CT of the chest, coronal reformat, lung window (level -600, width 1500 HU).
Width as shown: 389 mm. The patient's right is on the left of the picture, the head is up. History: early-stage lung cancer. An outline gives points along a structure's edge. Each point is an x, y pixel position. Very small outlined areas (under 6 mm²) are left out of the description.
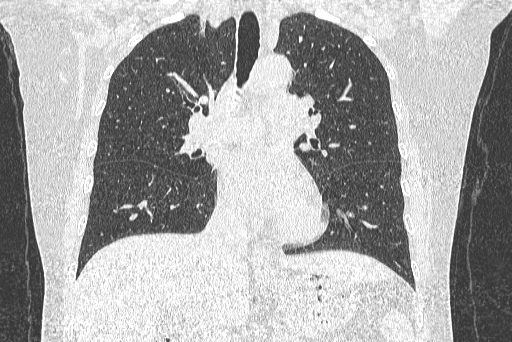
FINDINGS: This plane shows a nodule within the upper right lung, with aerated lung around it, about 13 x 7 mm. Its edge follows 199,21 201,21 204,24 204,36 199,36 198,31.
Impression: This is the known early-stage lung cancer.